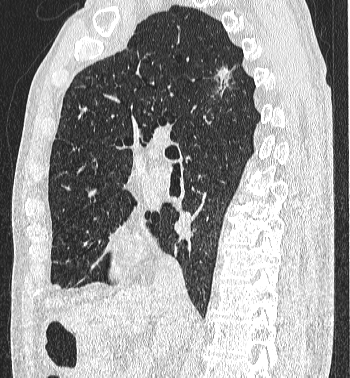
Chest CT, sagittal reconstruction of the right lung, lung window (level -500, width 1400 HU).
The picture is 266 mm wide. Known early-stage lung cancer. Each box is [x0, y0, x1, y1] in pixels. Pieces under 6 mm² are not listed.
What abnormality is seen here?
A nodule is seen in the upper right lung, toward the back; it measures about 2.5 x 1.6 cm here. This is the known early-stage lung cancer.
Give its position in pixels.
It lies within [213, 66, 232, 96].